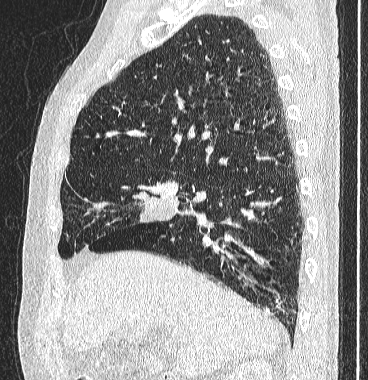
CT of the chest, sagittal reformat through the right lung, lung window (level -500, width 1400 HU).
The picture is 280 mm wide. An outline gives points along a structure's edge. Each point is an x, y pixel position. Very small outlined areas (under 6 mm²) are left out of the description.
{"findings": "A solid mass is seen in the right lung, surrounded by aerated lung; it measures about 41 x 37 mm here.", "position": "Its outline runs through 172,180 177,180 180,184 179,189 175,191 175,194 181,196 182,199 178,207 179,216 176,219 168,217 166,220 160,221 143,221 141,219 143,204 140,200 136,202 134,195 136,193 140,195 145,184 169,184.", "impression": "Primary lung cancer should be considered."}